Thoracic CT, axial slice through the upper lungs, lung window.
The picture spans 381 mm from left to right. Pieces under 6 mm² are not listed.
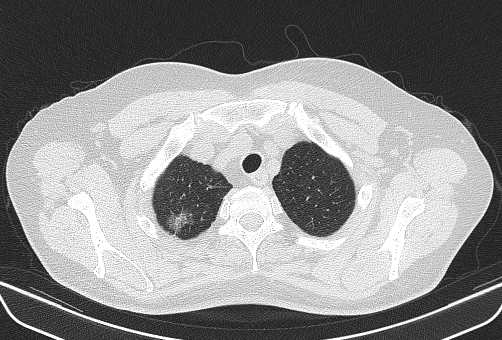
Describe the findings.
This slice shows a nodule within the upper right lung, with aerated lung around it, about 21 x 17 mm. Concerning for primary lung cancer.